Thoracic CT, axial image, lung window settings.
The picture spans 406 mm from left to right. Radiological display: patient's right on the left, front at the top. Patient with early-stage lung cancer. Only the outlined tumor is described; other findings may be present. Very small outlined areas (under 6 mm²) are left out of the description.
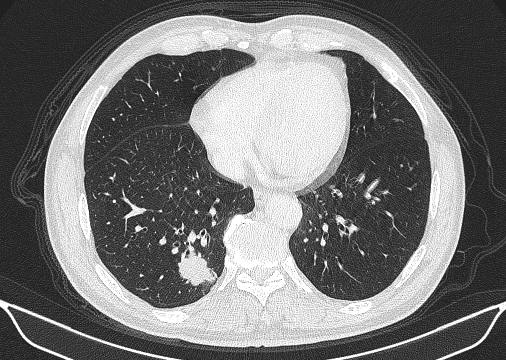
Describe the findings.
Solid mass in the lower right lung, posteriorly, about 34 x 27 mm in this plane. In keeping with the known early-stage lung cancer.